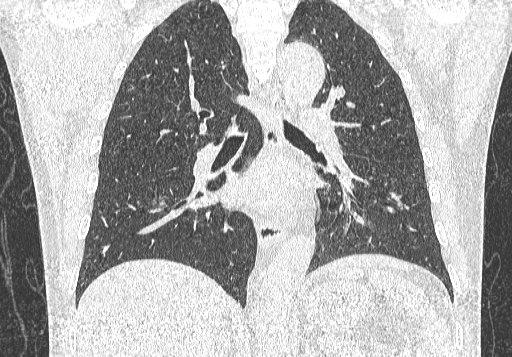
Thoracic CT, coronal reconstruction, lung window (level -600, width 1500 HU).
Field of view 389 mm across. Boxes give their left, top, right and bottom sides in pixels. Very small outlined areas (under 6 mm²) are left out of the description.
Nodule in the right lung, surrounded by aerated lung, about 1.4 x 1.3 cm in this plane. It lies within left=149, top=196, right=165, bottom=211. Concerning for primary lung cancer.